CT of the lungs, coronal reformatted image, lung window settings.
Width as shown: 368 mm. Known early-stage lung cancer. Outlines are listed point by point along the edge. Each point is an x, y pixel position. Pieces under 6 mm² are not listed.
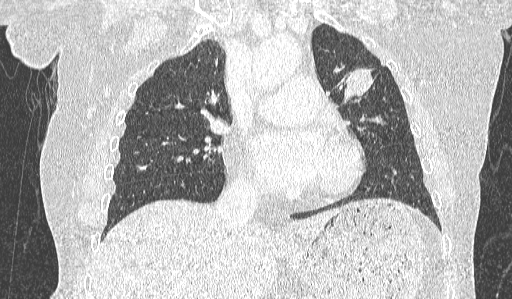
Description: Lesion in the left lung, surrounded by aerated lung, about 26 by 20 mm in this plane. Outline: (358, 65) (367, 65) (369, 68) (369, 73) (372, 75) (373, 78) (373, 84) (369, 86) (369, 88) (365, 92) (365, 95) (360, 96) (359, 98) (355, 95) (351, 94) (349, 95) (346, 92) (347, 89) (346, 84) (347, 79) (349, 77) (349, 71) (355, 70).
Summary: This is the known early-stage lung cancer.